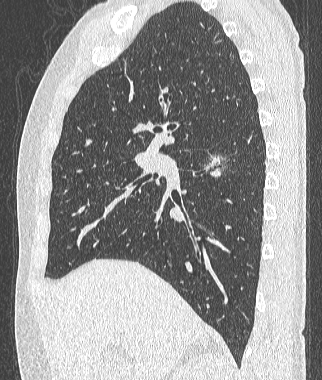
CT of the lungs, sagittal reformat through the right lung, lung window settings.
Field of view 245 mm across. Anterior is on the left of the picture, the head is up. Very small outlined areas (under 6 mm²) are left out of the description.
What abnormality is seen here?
A nodule is seen within the mid right lung, with aerated lung around it, posteriorly; it measures about 25 by 24 mm here. Primary lung cancer should be considered.